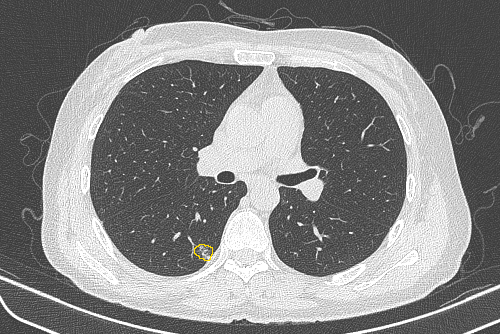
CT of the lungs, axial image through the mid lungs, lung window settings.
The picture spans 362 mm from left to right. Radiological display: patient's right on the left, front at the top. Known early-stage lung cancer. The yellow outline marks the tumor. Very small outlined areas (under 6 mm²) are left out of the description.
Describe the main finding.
There is a nodule within the mid right lung, toward the back, measuring about 13 x 10 mm on this slice. This is the known early-stage lung cancer.